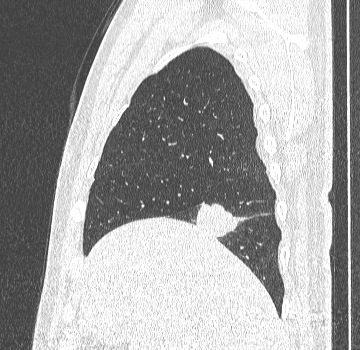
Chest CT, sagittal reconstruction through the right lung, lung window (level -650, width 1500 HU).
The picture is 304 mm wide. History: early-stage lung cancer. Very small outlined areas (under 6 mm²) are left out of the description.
- Findings: Solid mass within the lower right lung, about 3.8 x 2.9 cm in this plane.
- Impression: In keeping with the known early-stage lung cancer.